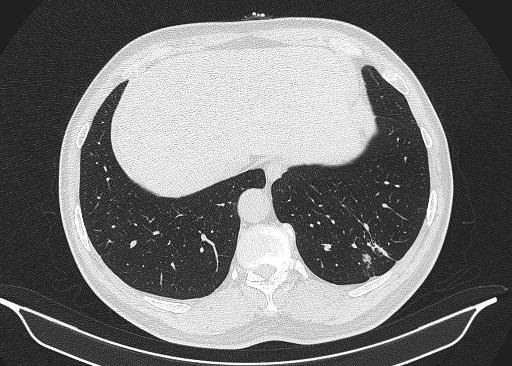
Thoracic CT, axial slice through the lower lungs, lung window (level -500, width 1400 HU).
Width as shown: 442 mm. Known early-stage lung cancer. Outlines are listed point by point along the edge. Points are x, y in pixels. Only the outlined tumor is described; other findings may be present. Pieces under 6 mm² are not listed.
- Findings: There is a lesion in the lower left lung, surrounded by aerated lung, toward the back, measuring about 24 x 14 mm on this slice. This slice lies near the lower end of the tumor.
- Position: Its outline runs through (376, 248) (375, 250) (383, 252) (385, 257) (383, 259) (375, 258) (368, 267) (362, 267) (360, 264) (362, 254) (366, 253) (369, 255) (370, 252).